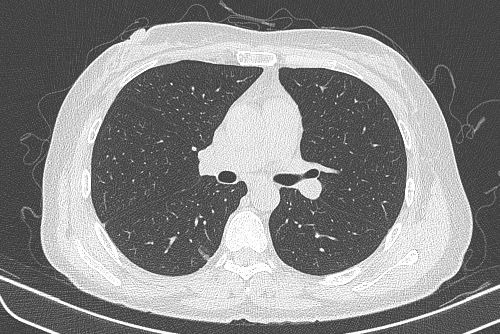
Chest CT, axial slice through the mid lungs, lung window settings.
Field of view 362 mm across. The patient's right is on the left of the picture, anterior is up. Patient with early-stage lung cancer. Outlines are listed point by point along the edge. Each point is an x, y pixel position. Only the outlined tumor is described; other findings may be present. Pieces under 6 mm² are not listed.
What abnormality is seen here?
This slice shows a nodule in the mid right lung, posteriorly, about 12 x 9 mm. This is the known early-stage lung cancer.
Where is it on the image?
Outline: 200,245 203,245 205,248 208,248 209,251 208,259 205,259 198,253 197,250.